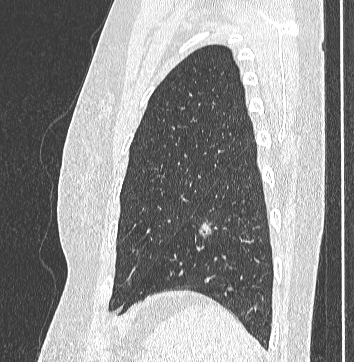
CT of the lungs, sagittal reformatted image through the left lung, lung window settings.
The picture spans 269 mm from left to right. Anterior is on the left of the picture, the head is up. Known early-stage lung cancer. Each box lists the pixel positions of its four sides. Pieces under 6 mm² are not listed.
{"findings": "This plane shows a nodule in the lower left lung, surrounded by aerated lung, about 14 x 12 mm.", "position": "Its bounding box is left=199, top=221, right=213, bottom=236.", "impression": "This is the known early-stage lung cancer."}